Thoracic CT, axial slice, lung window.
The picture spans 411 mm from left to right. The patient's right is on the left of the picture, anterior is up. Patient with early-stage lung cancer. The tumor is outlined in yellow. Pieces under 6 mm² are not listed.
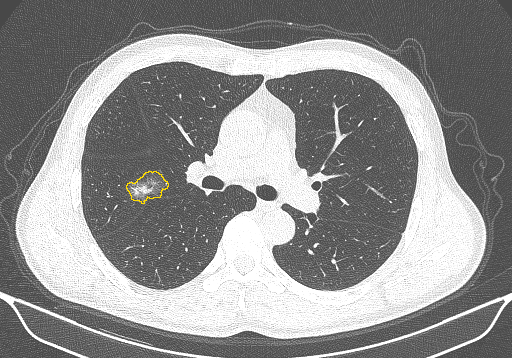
There is a mass within the mid right lung, with aerated lung around it, measuring about 33 by 24 mm on this slice. This is the known early-stage lung cancer.